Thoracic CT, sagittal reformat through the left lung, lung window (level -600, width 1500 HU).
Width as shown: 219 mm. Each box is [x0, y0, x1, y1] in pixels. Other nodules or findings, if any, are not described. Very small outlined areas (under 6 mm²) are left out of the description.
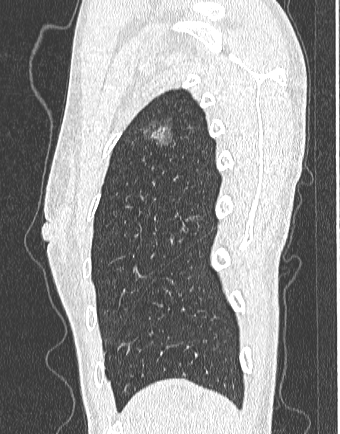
A nodule is seen within the left lung, with aerated lung around it; it measures about 2.2 x 2.1 cm here. Position: [144, 116, 173, 148]. Primary lung cancer should be considered.